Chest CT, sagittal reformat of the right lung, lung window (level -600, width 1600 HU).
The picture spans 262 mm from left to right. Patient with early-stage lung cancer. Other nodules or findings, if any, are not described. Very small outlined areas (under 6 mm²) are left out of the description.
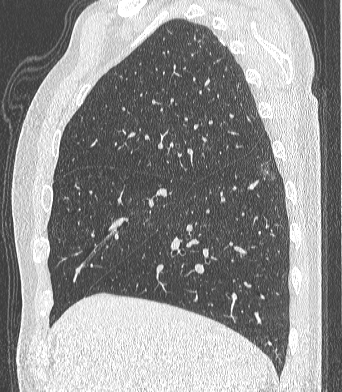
On this image: A nodule is seen within the mid right lung, with aerated lung around it, posteriorly; it measures about 18 by 11 mm here.
Summary: In keeping with the known early-stage lung cancer.